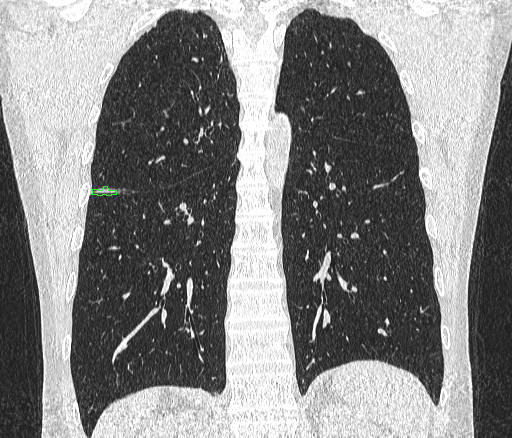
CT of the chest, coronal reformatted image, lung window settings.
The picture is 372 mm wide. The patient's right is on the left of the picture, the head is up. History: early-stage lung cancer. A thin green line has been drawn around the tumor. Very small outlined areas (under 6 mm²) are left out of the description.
- Findings: There is a nodule within the mid right lung, with aerated lung around it, measuring about 17 by 7 mm on this plane. Only the margin of the tumor lies in this plane.